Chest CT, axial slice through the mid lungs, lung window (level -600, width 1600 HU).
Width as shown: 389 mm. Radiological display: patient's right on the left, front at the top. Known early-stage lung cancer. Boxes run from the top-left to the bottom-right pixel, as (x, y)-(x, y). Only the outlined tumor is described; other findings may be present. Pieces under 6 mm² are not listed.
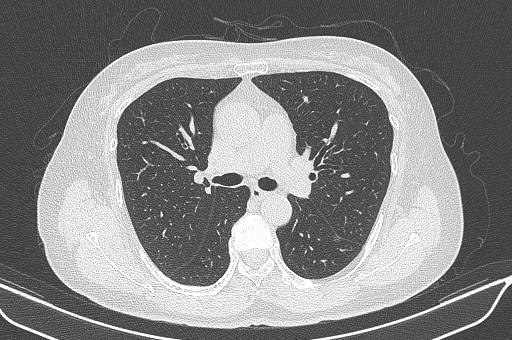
A nodule is seen within the mid left lung, with aerated lung around it, posteriorly; it measures about 10 x 9 mm here. The tumor is larger on the slices below. Its bounding box is (333, 234)-(345, 245).